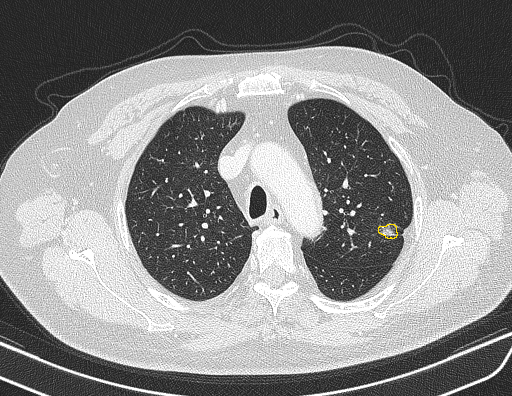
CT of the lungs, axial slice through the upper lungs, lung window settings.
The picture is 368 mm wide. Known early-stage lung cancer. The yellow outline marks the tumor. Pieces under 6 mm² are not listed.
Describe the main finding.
Nodule in the upper left lung, surrounded by aerated lung, about 14 by 10 mm in this plane. In keeping with the known early-stage lung cancer.